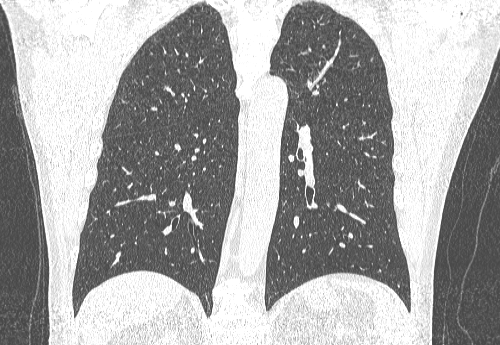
Thoracic CT, coronal reconstruction, lung window settings.
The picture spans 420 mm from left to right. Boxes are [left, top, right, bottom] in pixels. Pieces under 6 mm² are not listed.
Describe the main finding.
Nodule in the upper left lung, surrounded by aerated lung, about 1.2 x 1.1 cm in this plane. Concerning for primary lung cancer.
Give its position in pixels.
It lies within [304, 80, 317, 91].